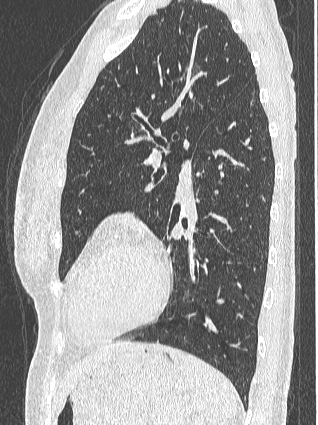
Chest CT, sagittal reformatted image through the left lung, lung window.
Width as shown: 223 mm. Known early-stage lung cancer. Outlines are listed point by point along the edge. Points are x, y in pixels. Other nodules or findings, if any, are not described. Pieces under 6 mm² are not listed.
On this image: There is a lesion in the upper left lung, surrounded by aerated lung, measuring about 30 x 20 mm on this plane. Outline: (186, 73) (199, 74) (198, 79) (192, 80) (196, 88) (194, 99) (179, 99) (176, 94) (172, 92) (170, 86) (167, 87) (166, 92) (162, 92) (161, 87) (167, 86) (168, 83) (177, 83) (179, 86) (180, 84) (182, 86) (183, 81) (184, 83) (186, 80).
Impression: In keeping with the known early-stage lung cancer.